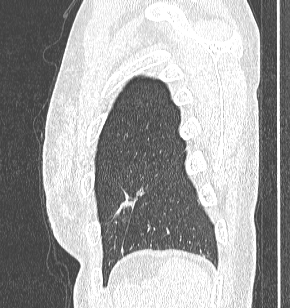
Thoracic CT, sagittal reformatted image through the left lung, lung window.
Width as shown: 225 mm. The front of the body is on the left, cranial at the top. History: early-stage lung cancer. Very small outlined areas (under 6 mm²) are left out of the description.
- Findings: A nodule is seen in the lower left lung, surrounded by aerated lung; it measures about 27 by 14 mm here.
- Impression: In keeping with the known early-stage lung cancer.